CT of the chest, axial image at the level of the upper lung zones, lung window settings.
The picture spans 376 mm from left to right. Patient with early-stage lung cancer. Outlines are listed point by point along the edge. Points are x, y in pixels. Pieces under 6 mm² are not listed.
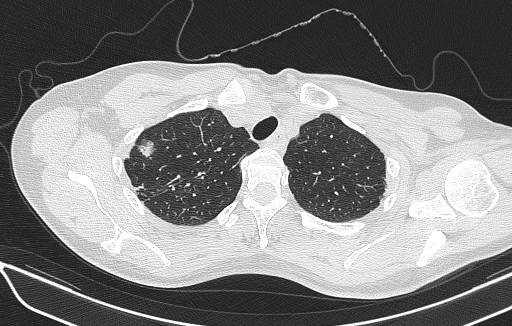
Description: There is a nodule in the upper right lung, surrounded by aerated lung, measuring about 16 by 13 mm on this slice. Outline: (143, 139) (145, 140) (150, 139) (153, 142) (154, 152) (152, 157) (150, 158) (144, 158) (139, 151) (138, 144).
Summary: This is the known early-stage lung cancer.